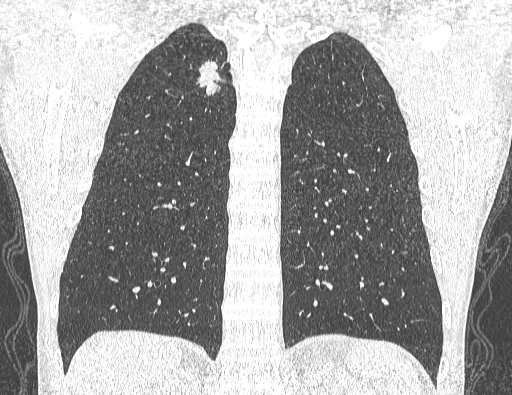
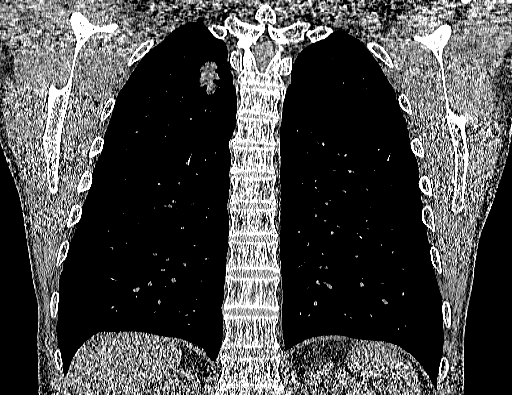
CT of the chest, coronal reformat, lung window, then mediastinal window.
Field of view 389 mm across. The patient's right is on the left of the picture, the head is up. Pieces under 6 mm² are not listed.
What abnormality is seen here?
A solid nodule is seen within the upper right lung; it measures about 29 by 19 mm here. Suspicious for primary lung cancer.